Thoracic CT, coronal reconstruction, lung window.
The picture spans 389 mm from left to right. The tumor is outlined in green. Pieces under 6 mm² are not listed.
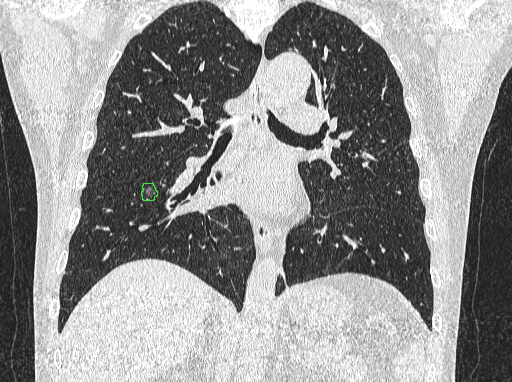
- Findings: A nodule is seen in the mid right lung, surrounded by aerated lung; it measures about 14 by 12 mm here.
- Impression: Suspicious for primary lung cancer.